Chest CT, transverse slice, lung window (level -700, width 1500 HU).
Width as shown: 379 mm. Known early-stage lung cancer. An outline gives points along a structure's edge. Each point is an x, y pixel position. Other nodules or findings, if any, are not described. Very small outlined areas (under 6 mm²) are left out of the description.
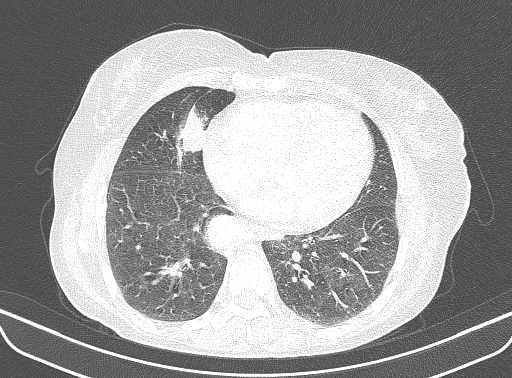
- Findings: A mass is seen in the lower right lung, anteriorly; it measures about 30 x 22 mm here.
- Position: Its edge follows (192, 114) (195, 114) (197, 116) (197, 121) (200, 123) (201, 130) (205, 135) (205, 140) (201, 144) (199, 149) (195, 152) (186, 148) (178, 150) (176, 149) (175, 145) (176, 143) (182, 141) (180, 135) (185, 130) (185, 125) (183, 120) (186, 117) (188, 118).
- Impression: In keeping with the known early-stage lung cancer.